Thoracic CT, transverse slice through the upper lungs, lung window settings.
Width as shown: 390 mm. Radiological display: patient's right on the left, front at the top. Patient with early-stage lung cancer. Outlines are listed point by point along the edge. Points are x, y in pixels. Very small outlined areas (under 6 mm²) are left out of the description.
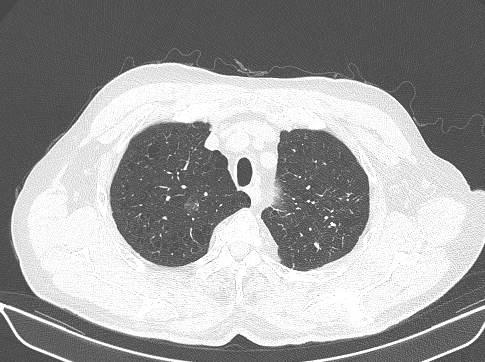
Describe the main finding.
Ground-glass nodule in the upper right lung, surrounded by aerated lung, about 14 by 10 mm in this plane. In keeping with the known early-stage lung cancer.
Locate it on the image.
Outline: (190, 200) (200, 201) (200, 206) (195, 211) (192, 212) (187, 208) (185, 208) (186, 202).